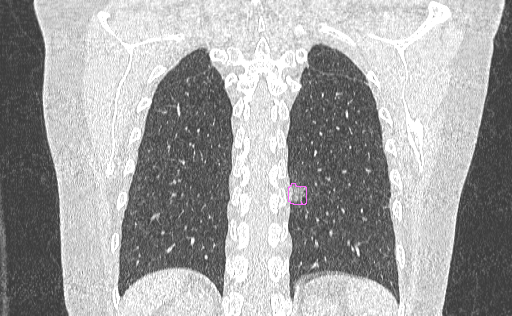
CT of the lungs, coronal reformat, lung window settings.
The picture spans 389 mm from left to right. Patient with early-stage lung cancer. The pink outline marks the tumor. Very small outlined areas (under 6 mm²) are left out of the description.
A nodule is seen in the lower left lung; it measures about 18 by 16 mm here. In keeping with the known early-stage lung cancer.